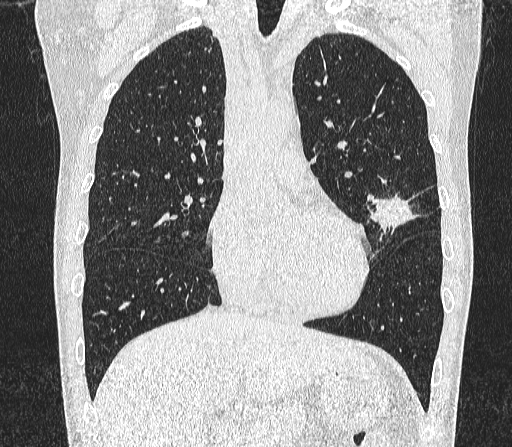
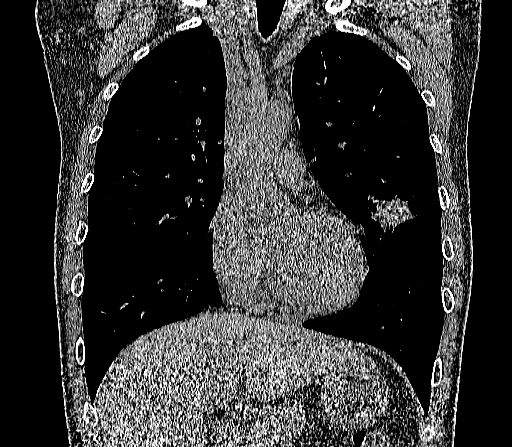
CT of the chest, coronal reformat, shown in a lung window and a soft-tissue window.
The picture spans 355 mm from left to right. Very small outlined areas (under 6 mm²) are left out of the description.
There is a solid lesion in the mid left lung, surrounded by aerated lung, measuring about 29 x 26 mm on this plane. It has a median density of about 20 HU. Suspicious for primary lung cancer.